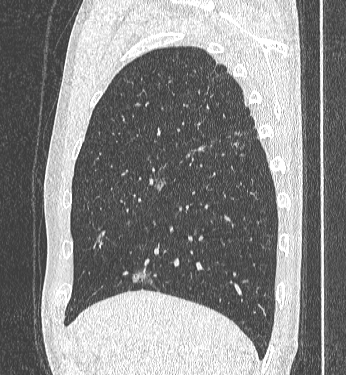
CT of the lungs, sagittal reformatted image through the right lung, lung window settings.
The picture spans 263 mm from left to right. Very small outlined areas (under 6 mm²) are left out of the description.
Description: A nodule is seen within the lower right lung, with aerated lung around it; it measures about 1.7 x 1.3 cm here.
IMPRESSION: Concerning for primary lung cancer.